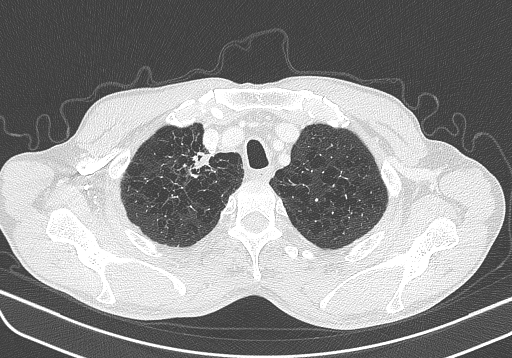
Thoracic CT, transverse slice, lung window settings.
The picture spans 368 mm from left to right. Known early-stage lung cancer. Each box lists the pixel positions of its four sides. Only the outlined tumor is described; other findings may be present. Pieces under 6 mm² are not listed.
- Findings: There is a solid nodule within the upper right lung, with aerated lung around it, measuring about 20 x 16 mm on this slice.
- Position: left=188, top=152, right=209, bottom=177.
- Impression: In keeping with the known early-stage lung cancer.